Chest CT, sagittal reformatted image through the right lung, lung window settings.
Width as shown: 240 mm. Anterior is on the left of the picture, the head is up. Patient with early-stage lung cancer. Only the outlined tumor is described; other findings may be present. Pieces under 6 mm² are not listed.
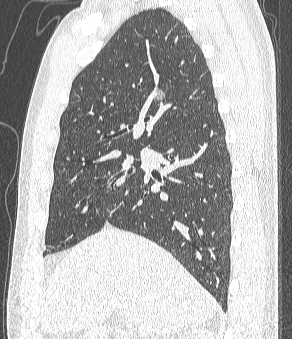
A nodule is seen in the right lung; it measures about 17 by 12 mm here. This is the known early-stage lung cancer.